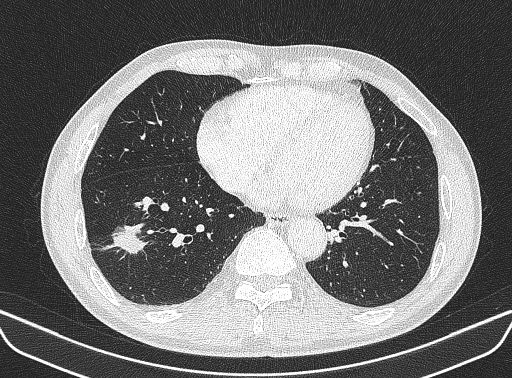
Thoracic CT, axial slice at the level of the lower lung zones, lung window (level -500, width 1400 HU).
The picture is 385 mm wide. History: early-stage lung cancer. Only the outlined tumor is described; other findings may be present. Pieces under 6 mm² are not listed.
Description: There is a solid nodule within the lower right lung, with aerated lung around it, posteriorly, measuring about 25 x 22 mm on this slice.
IMPRESSION: This is the known early-stage lung cancer.